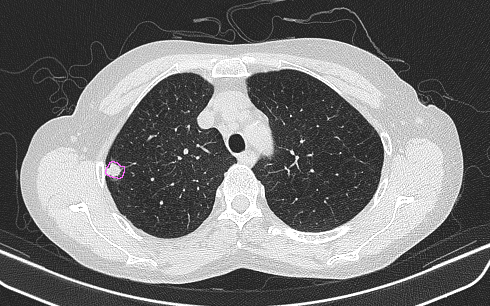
CT of the lungs, axial image, lung window settings.
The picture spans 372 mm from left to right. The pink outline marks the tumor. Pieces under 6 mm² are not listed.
Description: A solid nodule is seen within the upper right lung; it measures about 1.4 x 1.3 cm here.
Impression: Primary lung cancer should be considered.